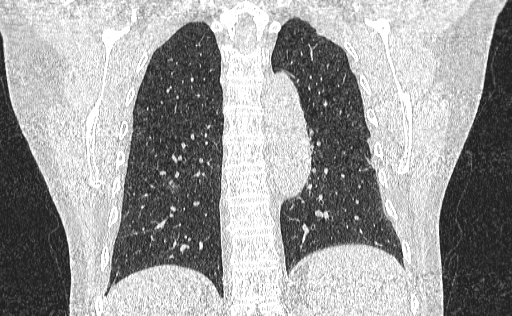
CT of the lungs, coronal reformatted image, lung window.
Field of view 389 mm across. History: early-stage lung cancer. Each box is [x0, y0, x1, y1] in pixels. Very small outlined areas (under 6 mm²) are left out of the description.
There is a nodule in the lower right lung, surrounded by aerated lung, measuring about 1.8 x 1.2 cm on this plane. Location on the image: [161, 175, 179, 192]. This is the known early-stage lung cancer.